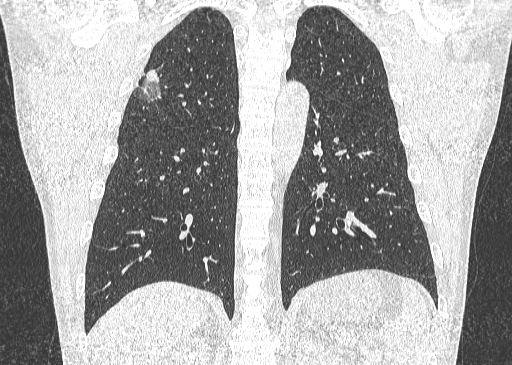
CT of the chest, coronal reformatted image, lung window.
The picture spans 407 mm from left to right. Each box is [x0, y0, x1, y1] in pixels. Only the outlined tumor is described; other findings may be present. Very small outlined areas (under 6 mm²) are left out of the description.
On this image: There is a nodule in the upper right lung, measuring about 30 by 23 mm on this plane. It lies within [135, 70, 161, 105].
Impression: Primary lung cancer should be considered.